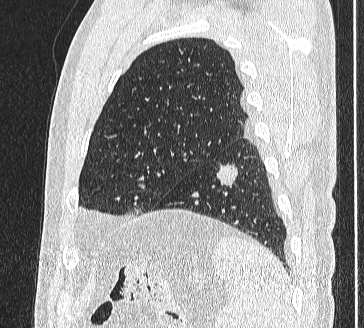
Chest CT, sagittal reformat through the left lung, lung window settings.
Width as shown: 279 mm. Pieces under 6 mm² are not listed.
Description: This plane shows a solid nodule in the lower left lung, surrounded by aerated lung, toward the back, about 2.1 x 1.7 cm.
Conclusion: Concerning for primary lung cancer.